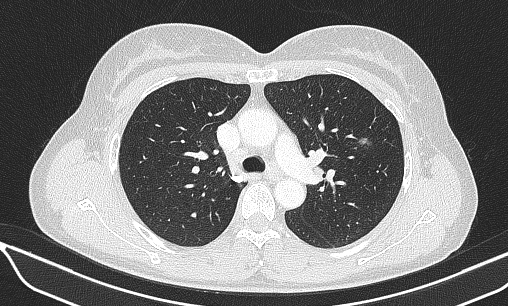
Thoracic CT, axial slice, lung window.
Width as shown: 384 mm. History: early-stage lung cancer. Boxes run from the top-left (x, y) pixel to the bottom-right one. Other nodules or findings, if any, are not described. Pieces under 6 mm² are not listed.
Nodule within the left lung, with aerated lung around it, about 12 x 10 mm in this plane. It lies within (358, 137) to (372, 150). This is the known early-stage lung cancer.